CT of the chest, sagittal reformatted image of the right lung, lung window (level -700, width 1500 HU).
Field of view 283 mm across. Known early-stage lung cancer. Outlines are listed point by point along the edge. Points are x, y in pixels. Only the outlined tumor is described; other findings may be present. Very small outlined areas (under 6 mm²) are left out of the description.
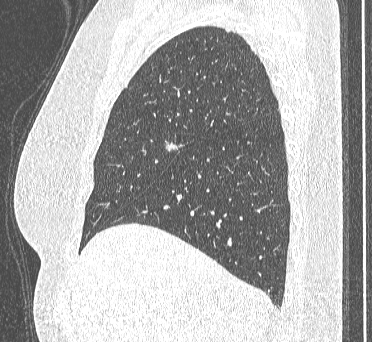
FINDINGS: There is a nodule in the mid right lung, surrounded by aerated lung, measuring about 11 by 9 mm on this plane. Outline: 170,141 178,143 178,149 167,149 166,143.
Conclusion: This is the known early-stage lung cancer.